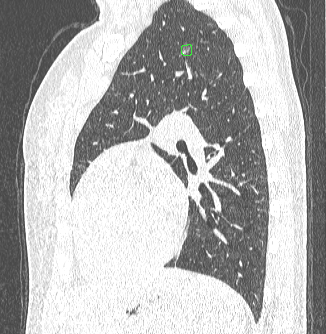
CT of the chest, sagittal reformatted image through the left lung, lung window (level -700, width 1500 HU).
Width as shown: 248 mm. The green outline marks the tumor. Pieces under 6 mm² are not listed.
This plane shows a nodule within the upper left lung, with aerated lung around it, about 9 by 8 mm. Primary lung cancer should be considered.